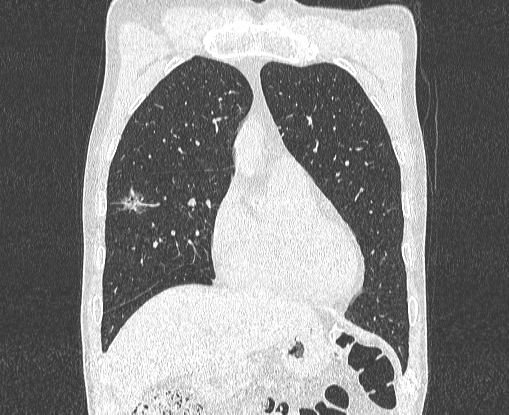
CT of the chest, coronal reformatted image, lung window.
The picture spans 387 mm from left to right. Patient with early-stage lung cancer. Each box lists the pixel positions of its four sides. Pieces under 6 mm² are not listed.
Findings: Nodule within the mid right lung, with aerated lung around it, about 24 by 21 mm in this plane. Position: left=120, top=190, right=147, bottom=215.
Summary: In keeping with the known early-stage lung cancer.